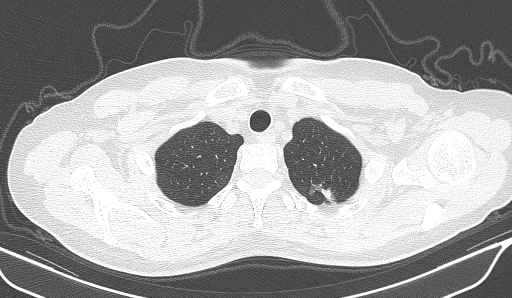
Chest CT, 5 axial slices from top to bottom, lung window settings.
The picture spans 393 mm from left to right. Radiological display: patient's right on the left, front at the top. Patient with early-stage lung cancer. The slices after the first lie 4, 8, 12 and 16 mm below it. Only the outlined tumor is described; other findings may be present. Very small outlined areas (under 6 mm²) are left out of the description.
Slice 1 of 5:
There is a nodule within the upper left lung, measuring about 27 x 14 mm on this slice.
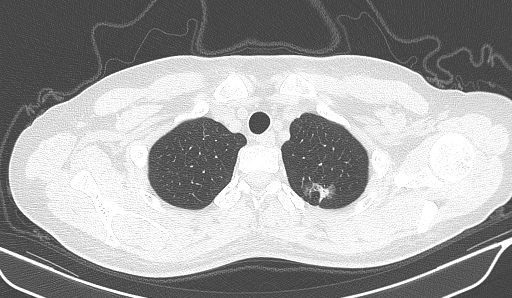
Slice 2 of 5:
Nodule in the upper left lung, surrounded by aerated lung, about 27 by 16 mm in this plane.
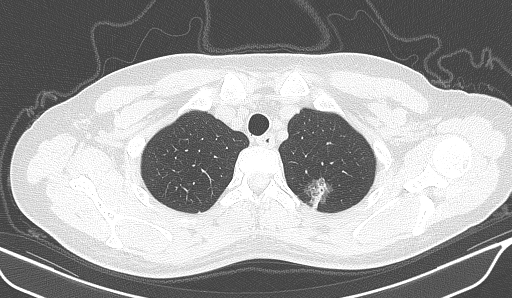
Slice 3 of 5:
Nodule in the upper left lung, about 2.6 x 2.5 cm in this plane.
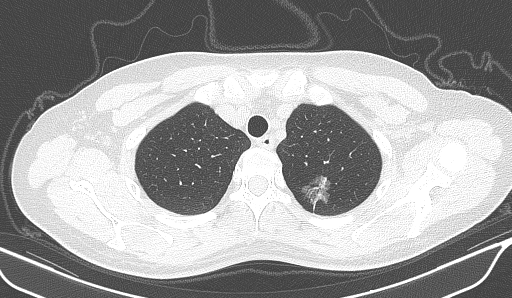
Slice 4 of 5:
A nodule is seen within the upper left lung, toward the back; it measures about 26 by 23 mm here.
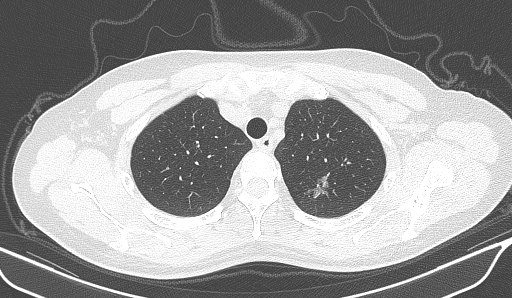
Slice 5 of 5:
At this level it is about 22 by 18 mm.
Summary: Nodule measuring 26 x 25 mm on its widest slice and 26 mm from top to bottom, volume about 6.1 mL. In keeping with the known early-stage lung cancer.